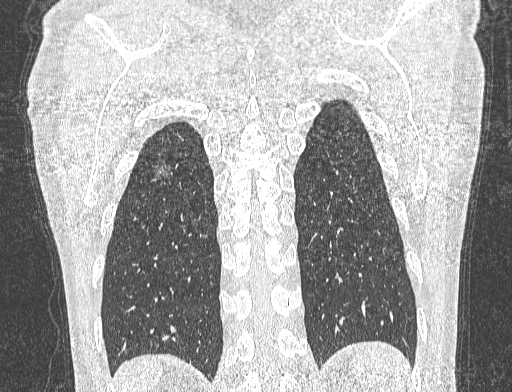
Thoracic CT, coronal reformatted image, lung window.
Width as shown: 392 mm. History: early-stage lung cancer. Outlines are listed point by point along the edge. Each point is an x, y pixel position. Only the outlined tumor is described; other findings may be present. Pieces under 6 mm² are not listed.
{"findings": "Nodule in the mid right lung, surrounded by aerated lung, about 18 x 16 mm in this plane.", "position": "Its outline runs through 163,162 165,162 167,165 172,167 172,177 171,178 169,177 165,184 163,184 161,181 159,181 157,178 154,177 152,169 153,166 157,165 158,163 160,163 161,165.", "impression": "In keeping with the known early-stage lung cancer."}